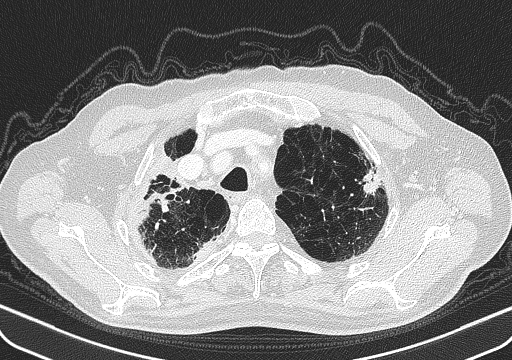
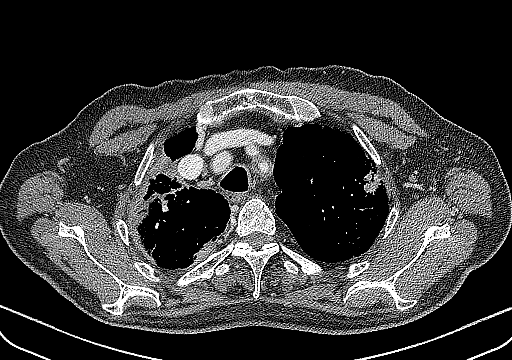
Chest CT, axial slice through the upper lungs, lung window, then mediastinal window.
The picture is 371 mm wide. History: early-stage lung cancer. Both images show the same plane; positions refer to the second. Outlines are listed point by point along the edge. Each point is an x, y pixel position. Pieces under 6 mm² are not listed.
A solid nodule is seen in the upper left lung; it measures about 2.2 x 1.4 cm here. It has a median density of about 55 HU. Its edge follows (375, 169) (377, 169) (379, 171) (379, 175) (382, 176) (382, 183) (380, 184) (380, 187) (378, 188) (378, 191) (374, 194) (374, 196) (365, 195) (363, 186) (366, 182) (364, 181) (364, 178) (368, 170) (373, 171). This is the known early-stage lung cancer.